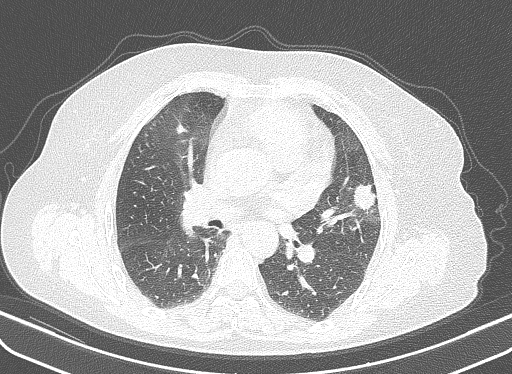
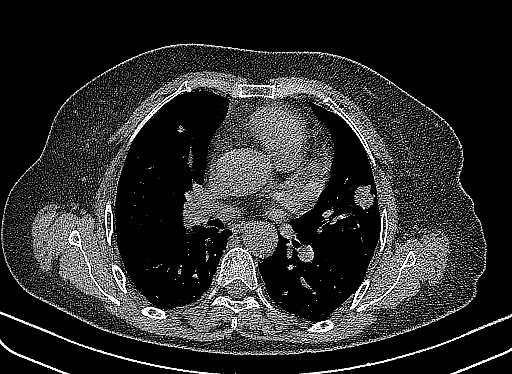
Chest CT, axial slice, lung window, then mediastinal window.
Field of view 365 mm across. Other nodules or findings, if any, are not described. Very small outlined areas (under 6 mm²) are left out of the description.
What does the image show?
A nodule is seen within the mid left lung; it measures about 22 by 15 mm here. Suspicious for primary lung cancer.